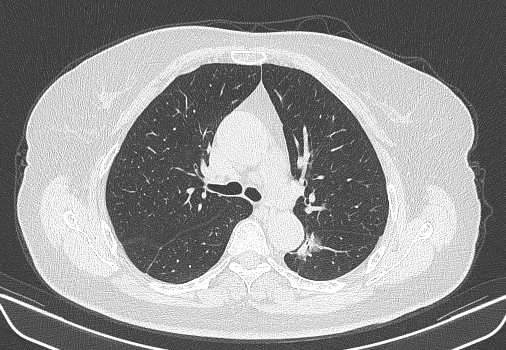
CT of the lungs, axial image, lung window.
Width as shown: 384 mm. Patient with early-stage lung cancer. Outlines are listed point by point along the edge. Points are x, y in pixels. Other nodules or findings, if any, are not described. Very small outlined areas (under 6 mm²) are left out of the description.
Description: A solid nodule is seen within the left lung, toward the back; it measures about 2.4 x 1.7 cm here. Its outline runs through 311,234 322,240 321,242 322,248 321,251 318,250 312,252 311,255 307,256 304,259 306,260 304,261 296,256 297,251 300,248 300,246 303,245 303,242 305,241 305,236 309,235 310,237.
IMPRESSION: In keeping with the known early-stage lung cancer.